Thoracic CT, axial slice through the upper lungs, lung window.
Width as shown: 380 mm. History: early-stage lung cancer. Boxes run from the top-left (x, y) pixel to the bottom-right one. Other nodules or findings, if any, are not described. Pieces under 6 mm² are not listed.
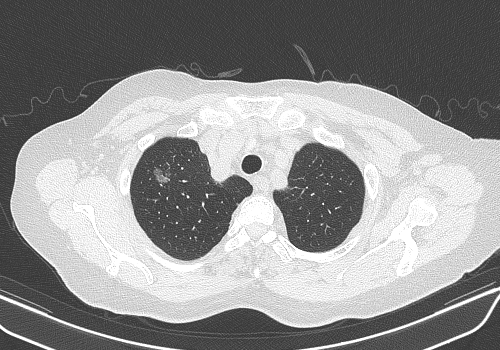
FINDINGS: There is a nodule in the upper right lung, surrounded by aerated lung, measuring about 1.5 x 1.1 cm on this slice. Position: (155, 167) to (171, 184).
IMPRESSION: This is the known early-stage lung cancer.